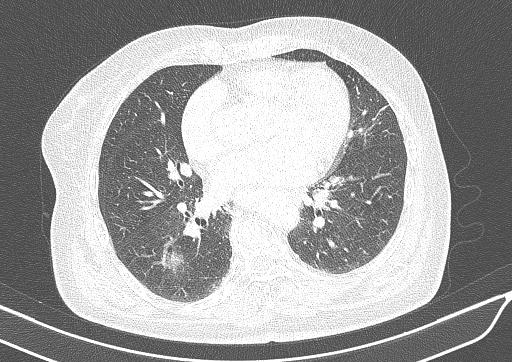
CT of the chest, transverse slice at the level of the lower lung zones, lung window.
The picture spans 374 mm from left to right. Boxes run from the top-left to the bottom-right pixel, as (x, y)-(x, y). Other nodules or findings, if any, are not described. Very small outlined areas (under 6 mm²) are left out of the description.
There is a nodule in the lower right lung, surrounded by aerated lung, toward the back, measuring about 1.7 x 1.5 cm on this slice. It lies within (161, 251)-(183, 271). Concerning for primary lung cancer.